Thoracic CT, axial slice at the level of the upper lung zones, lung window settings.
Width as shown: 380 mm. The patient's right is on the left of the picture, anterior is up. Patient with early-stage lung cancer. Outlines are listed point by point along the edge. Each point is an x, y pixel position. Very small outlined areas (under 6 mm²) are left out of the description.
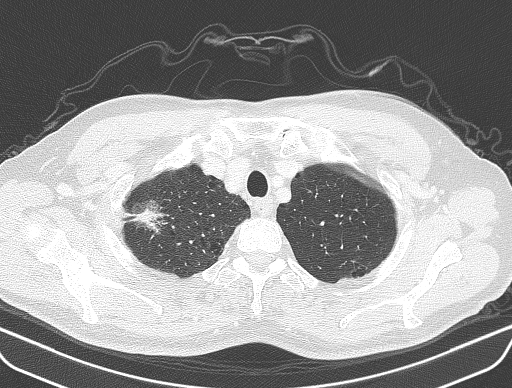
Findings: This slice shows a mass in the upper right lung, surrounded by aerated lung, about 3.1 x 2.6 cm. Its edge follows 153,200 158,208 161,209 161,212 168,213 171,218 170,222 156,234 152,233 147,227 139,226 133,222 130,217 136,206 142,202 152,202.
IMPRESSION: This is the known early-stage lung cancer.